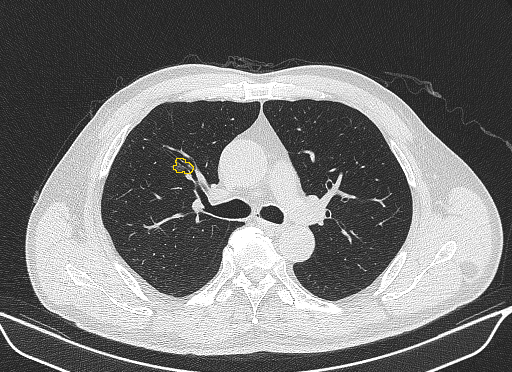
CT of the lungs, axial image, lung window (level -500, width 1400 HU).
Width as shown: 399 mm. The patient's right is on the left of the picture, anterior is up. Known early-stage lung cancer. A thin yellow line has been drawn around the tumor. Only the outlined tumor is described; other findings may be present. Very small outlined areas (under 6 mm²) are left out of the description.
Findings: Ground-glass nodule within the right lung, with aerated lung around it, about 15 by 11 mm in this plane.
Conclusion: In keeping with the known early-stage lung cancer.